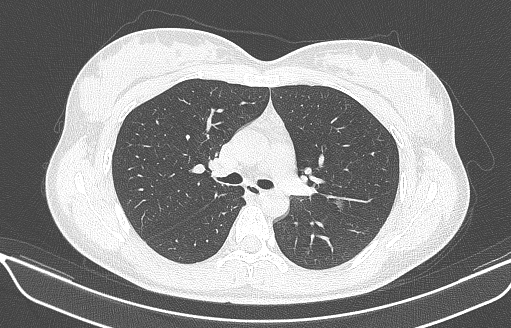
Thoracic CT, axial slice, lung window (level -650, width 1500 HU).
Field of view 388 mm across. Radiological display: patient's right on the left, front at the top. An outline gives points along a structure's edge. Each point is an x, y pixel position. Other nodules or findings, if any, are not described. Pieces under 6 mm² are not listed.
{"findings": "A nodule is seen within the left lung, with aerated lung around it; it measures about 1.0 x 1.0 cm here.", "position": "Its outline runs through (338, 198) (341, 198) (343, 200) (344, 206) (342, 208) (336, 207) (334, 208) (332, 206) (332, 202).", "impression": "Primary lung cancer should be considered."}